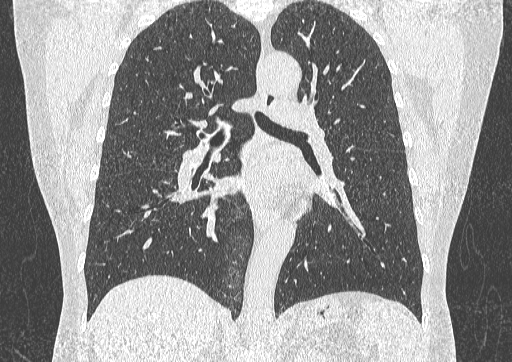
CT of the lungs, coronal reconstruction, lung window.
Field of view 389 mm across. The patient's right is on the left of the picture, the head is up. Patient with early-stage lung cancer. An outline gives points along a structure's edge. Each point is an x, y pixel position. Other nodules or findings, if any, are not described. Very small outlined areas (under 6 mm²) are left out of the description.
On this image: This plane shows a nodule in the lower right lung, about 10 by 8 mm. This plane passes near the tumor's edge. Outline: 234,209 236,211 241,212 242,215 241,219 239,219 238,217 235,220 234,219 233,215.